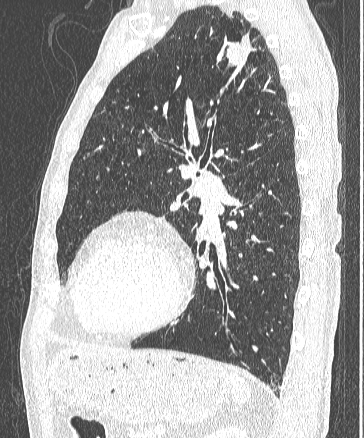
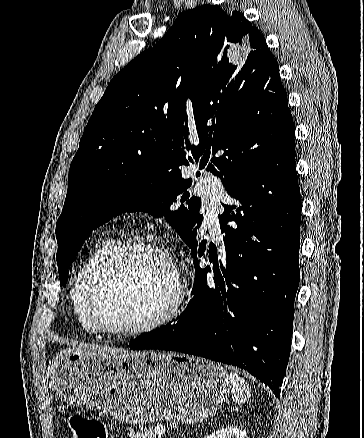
CT of the lungs, sagittal reformat of the left lung, shown in a lung window and a soft-tissue window.
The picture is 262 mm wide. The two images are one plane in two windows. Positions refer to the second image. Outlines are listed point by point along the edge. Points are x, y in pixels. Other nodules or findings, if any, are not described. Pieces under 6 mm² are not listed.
- Findings: There is a solid nodule within the upper left lung, toward the back, measuring about 2.6 x 1.9 cm on this plane.
- Appearance: It has a median attenuation of about 60 HU.
- Position: Its edge follows 243,35 249,36 253,42 254,49 247,57 247,60 244,64 244,69 236,69 236,65 230,62 226,54 231,40 236,40 237,42 239,42.
- Impression: Suspicious for primary lung cancer.